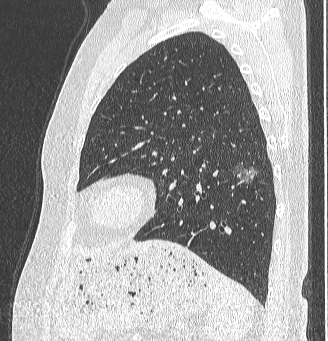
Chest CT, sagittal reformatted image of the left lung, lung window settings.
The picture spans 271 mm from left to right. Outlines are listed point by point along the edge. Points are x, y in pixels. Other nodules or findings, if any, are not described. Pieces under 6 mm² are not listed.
Findings: A nodule is seen within the left lung, with aerated lung around it, toward the back; it measures about 27 by 19 mm here. Its edge follows 241,159 244,159 249,162 250,166 254,167 259,172 257,176 258,179 256,182 253,182 249,185 246,185 243,182 239,182 235,178 233,173 233,169 231,167 231,163 232,162 237,163.
Summary: Primary lung cancer should be considered.